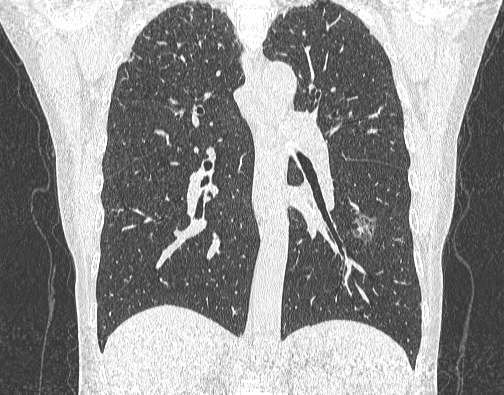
Chest CT, coronal reformatted image, lung window (level -600, width 1500 HU).
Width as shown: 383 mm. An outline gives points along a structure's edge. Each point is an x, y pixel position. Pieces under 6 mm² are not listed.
Findings: A nodule is seen within the left lung, with aerated lung around it; it measures about 25 by 23 mm here. Its edge follows (366, 213) (370, 217) (374, 217) (376, 225) (376, 228) (374, 230) (374, 239) (371, 242) (371, 244) (363, 244) (361, 240) (354, 240) (354, 237) (350, 235) (351, 229) (355, 228) (357, 225) (356, 223) (357, 215) (365, 215).
Conclusion: Concerning for primary lung cancer.